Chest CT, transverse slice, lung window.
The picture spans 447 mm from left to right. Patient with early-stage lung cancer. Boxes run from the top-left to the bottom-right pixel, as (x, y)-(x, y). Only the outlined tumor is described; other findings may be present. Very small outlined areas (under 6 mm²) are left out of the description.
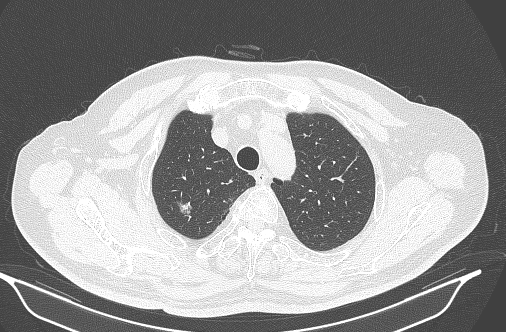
- Findings: This slice shows a nodule in the upper right lung, surrounded by aerated lung, about 17 by 11 mm.
- Position: It lies within (176, 201)-(193, 214).
- Impression: This is the known early-stage lung cancer.